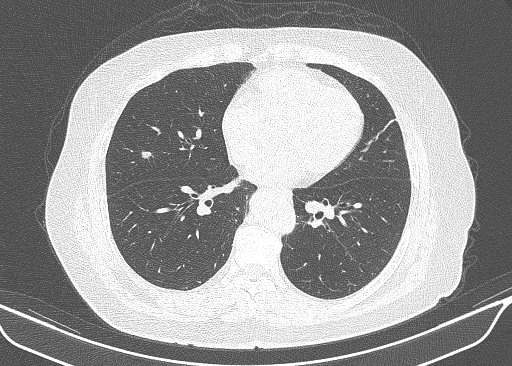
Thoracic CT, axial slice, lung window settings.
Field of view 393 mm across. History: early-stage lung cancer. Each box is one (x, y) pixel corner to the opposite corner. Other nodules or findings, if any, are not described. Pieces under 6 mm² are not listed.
FINDINGS: There is a nodule in the right lung, surrounded by aerated lung, measuring about 9 by 9 mm on this slice. Position: (142, 151) to (152, 160).
IMPRESSION: In keeping with the known early-stage lung cancer.